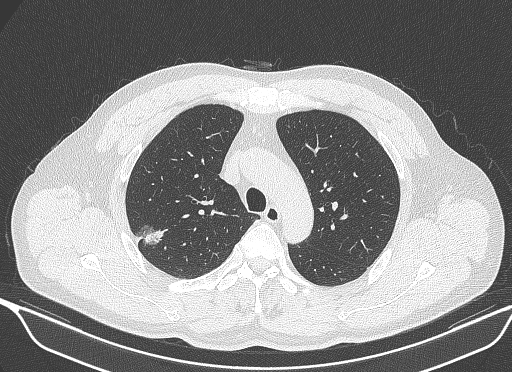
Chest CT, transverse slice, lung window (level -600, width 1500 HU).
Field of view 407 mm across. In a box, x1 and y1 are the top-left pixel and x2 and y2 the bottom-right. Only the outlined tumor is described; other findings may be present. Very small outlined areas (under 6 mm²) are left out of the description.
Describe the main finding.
There is a nodule in the upper right lung, surrounded by aerated lung, posteriorly, measuring about 20 by 17 mm on this slice. Suspicious for primary lung cancer.
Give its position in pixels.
It lies within x1=140 y1=226 x2=163 y2=246.